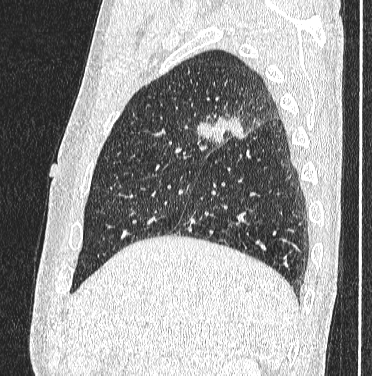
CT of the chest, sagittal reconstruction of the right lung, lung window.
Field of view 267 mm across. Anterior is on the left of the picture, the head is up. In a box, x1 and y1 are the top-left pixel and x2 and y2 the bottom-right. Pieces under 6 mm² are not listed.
- Findings: A mass is seen in the mid right lung, surrounded by aerated lung; it measures about 36 by 22 mm here.
- Position: It lies within x1=198 y1=115 x2=246 y2=140.
- Impression: Concerning for primary lung cancer.